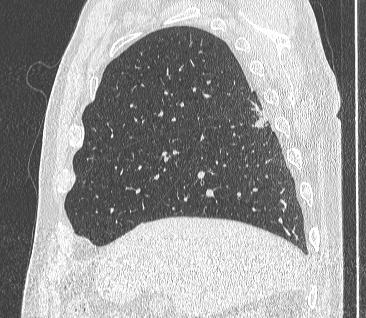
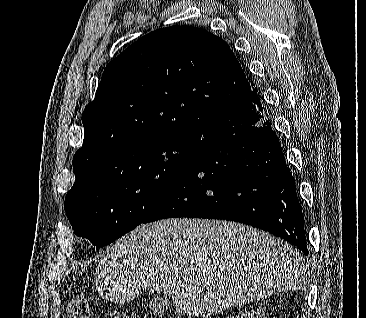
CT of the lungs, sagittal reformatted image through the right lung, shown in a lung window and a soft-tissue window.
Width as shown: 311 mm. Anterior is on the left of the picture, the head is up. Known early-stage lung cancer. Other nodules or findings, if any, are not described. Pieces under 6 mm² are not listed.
- Findings: A lesion is seen in the mid right lung, toward the back; it measures about 16 x 13 mm here.
- Impression: This is the known early-stage lung cancer.